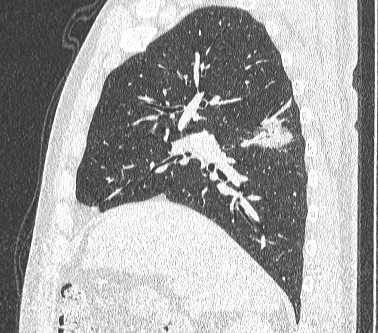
Thoracic CT, sagittal reformatted image of the right lung, lung window.
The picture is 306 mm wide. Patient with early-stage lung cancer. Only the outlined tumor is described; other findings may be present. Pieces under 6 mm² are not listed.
On this image: This plane shows a mass in the mid right lung, surrounded by aerated lung, toward the back, about 37 x 27 mm.
IMPRESSION: This is the known early-stage lung cancer.